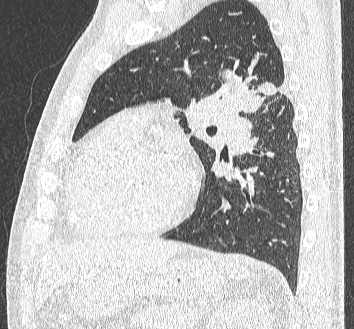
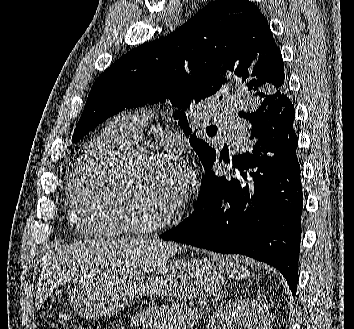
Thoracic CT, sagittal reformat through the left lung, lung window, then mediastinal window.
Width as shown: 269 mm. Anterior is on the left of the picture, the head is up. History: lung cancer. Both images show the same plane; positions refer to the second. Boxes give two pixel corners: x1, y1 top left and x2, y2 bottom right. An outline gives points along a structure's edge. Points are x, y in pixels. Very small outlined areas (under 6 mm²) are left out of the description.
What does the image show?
The outlined tumor is cut in two separate parts on this plane. The tumor lies within the left lung, posteriorly. Part 1 measures about 58 x 25 mm. Part 2 measures about 7 by 6 mm. Only the margin of the tumor lies in this plane.
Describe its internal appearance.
The largest has a median CT number of about 15 HU.
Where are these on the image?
Part 1. Its outline runs through 266,80 273,87 272,94 263,93 264,103 258,108 256,115 244,116 234,109 234,136 230,144 226,144 222,136 223,112 231,101 235,103 248,100 253,93 258,93. Part 2. Its bounding box is x1=239 y1=132 x2=246 y2=140.